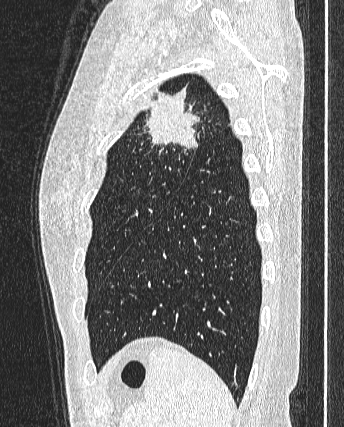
Chest CT, sagittal reformatted image of the left lung, lung window.
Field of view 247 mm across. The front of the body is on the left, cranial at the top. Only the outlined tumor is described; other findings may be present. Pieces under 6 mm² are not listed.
- Findings: There is a solid mass within the left lung, with aerated lung around it, measuring about 47 x 44 mm on this plane.
- Impression: Primary lung cancer should be considered.